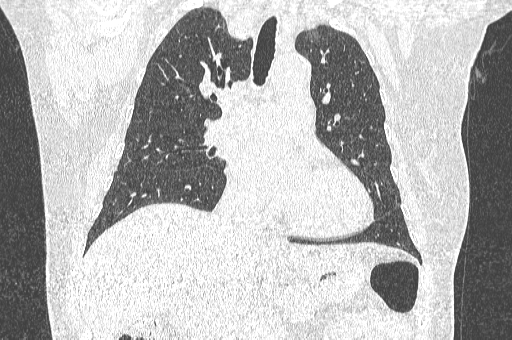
CT of the lungs, coronal reformatted image, lung window (level -650, width 1500 HU).
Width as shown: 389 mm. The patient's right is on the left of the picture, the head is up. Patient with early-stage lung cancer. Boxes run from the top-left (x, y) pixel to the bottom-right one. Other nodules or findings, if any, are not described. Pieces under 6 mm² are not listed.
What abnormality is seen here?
This plane shows a ground-glass nodule in the upper left lung, about 1.4 x 1.4 cm. In keeping with the known early-stage lung cancer.
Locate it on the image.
Position: (303, 29) to (320, 44).